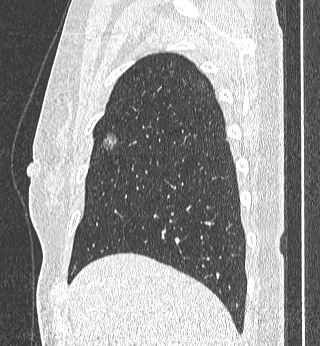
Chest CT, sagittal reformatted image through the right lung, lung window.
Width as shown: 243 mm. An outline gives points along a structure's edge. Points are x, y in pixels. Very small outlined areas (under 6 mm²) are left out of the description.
On this image: This plane shows a nodule within the mid right lung, with aerated lung around it, toward the front, about 16 x 14 mm. Outline: 108,130 111,130 112,132 114,132 115,136 119,140 118,144 112,150 108,150 102,144 102,140.
Impression: Concerning for primary lung cancer.